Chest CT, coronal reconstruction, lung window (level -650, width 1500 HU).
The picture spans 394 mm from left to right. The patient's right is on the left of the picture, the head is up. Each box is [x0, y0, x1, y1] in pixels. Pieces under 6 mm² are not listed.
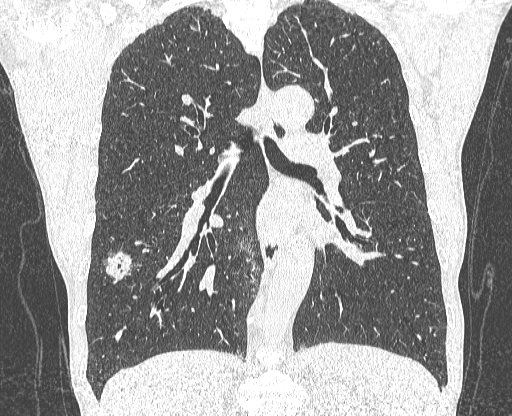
FINDINGS: This plane shows a mass in the lower right lung, surrounded by aerated lung, about 3.0 x 2.4 cm. Position: [104, 251, 142, 280].
Conclusion: Concerning for primary lung cancer.